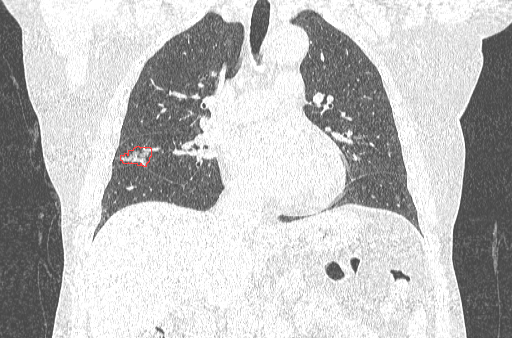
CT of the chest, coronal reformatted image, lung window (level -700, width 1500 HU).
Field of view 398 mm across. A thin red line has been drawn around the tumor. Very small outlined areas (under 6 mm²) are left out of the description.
Nodule within the right lung, with aerated lung around it, about 25 x 16 mm in this plane. Concerning for primary lung cancer.